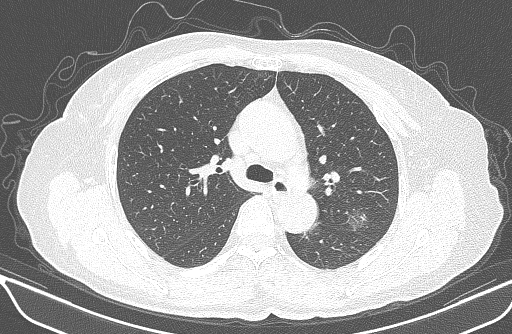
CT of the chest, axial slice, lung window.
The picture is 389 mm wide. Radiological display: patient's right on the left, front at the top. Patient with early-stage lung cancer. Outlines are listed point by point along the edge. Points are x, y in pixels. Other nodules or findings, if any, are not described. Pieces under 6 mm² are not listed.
Findings: This slice shows a nodule in the left lung, surrounded by aerated lung, toward the back, about 22 by 15 mm. Outline: 354,209 357,209 359,211 361,209 368,209 373,212 367,216 368,218 367,221 361,226 360,229 355,231 352,230 351,228 352,226 348,221 349,219 348,217.
Summary: In keeping with the known early-stage lung cancer.